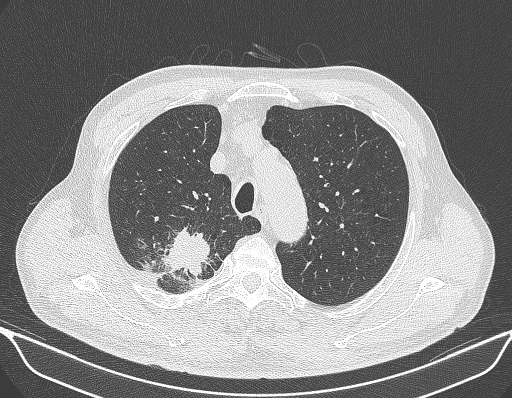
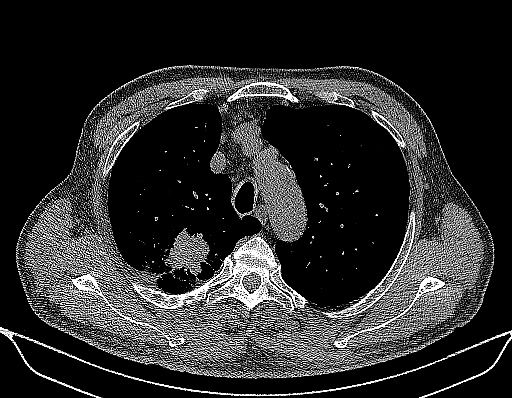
Thoracic CT, transverse slice, shown in a lung window and a soft-tissue window.
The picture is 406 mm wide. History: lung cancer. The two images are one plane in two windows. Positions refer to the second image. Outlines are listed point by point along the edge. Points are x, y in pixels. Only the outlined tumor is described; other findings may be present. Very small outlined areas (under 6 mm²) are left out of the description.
Findings: The outlined tumor is cut in two separate parts on this slice. The tumor lies within the upper right lung, with aerated lung around it, posteriorly. Part 1 measures about 42 by 36 mm. Part 2 measures about 14 x 12 mm. The largest has a median CT number of about 30 HU. Part 1. Its outline runs through (183, 229) (187, 230) (188, 235) (194, 232) (202, 232) (204, 235) (201, 238) (211, 250) (208, 254) (208, 261) (201, 263) (205, 265) (205, 268) (200, 276) (192, 273) (173, 275) (168, 268) (166, 269) (164, 259) (166, 250) (169, 244) (174, 243) (176, 236). Part 2. Its edge follows (158, 261) (160, 261) (162, 263) (160, 268) (165, 272) (163, 275) (161, 274) (157, 275) (154, 272) (151, 274) (149, 272) (151, 269) (153, 270) (154, 269) (153, 266).
Summary: In keeping with the known lung cancer.